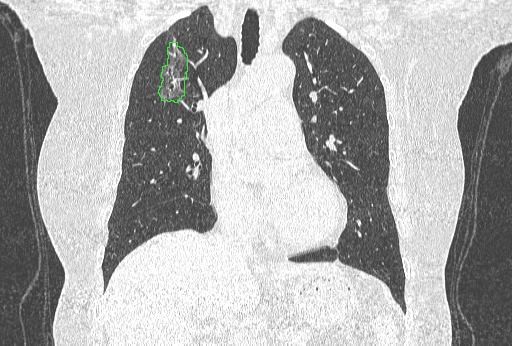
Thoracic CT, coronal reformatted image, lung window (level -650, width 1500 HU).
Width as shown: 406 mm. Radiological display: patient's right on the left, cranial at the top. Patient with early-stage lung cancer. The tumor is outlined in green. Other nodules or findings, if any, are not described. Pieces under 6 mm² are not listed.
{"findings": "Nodule within the upper right lung, with aerated lung around it, about 47 by 25 mm in this plane.", "impression": "In keeping with the known early-stage lung cancer."}